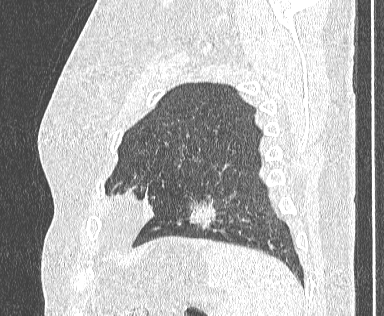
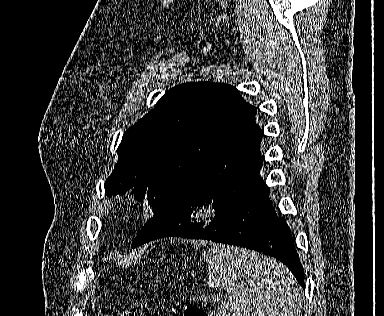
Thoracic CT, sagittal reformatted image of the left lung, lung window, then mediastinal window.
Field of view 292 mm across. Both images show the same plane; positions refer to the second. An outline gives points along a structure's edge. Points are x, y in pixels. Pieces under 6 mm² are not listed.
This plane shows a solid nodule within the lower left lung, with aerated lung around it, about 2.2 x 2.1 cm. Outline: 197,203 198,204 208,203 214,208 213,221 209,227 202,227 200,223 193,224 193,222 191,221 191,212 193,211 193,204 195,205. Concerning for primary lung cancer.